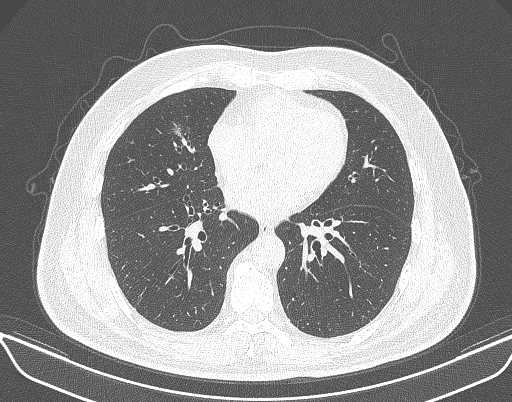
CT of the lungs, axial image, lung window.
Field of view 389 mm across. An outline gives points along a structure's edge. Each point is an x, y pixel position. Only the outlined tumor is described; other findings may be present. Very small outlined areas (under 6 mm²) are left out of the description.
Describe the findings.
Nodule within the right lung, with aerated lung around it, anteriorly, about 19 x 15 mm in this plane. Concerning for primary lung cancer.
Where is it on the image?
Its edge follows 178,122 182,126 182,132 180,134 183,136 186,142 184,144 179,143 175,146 173,144 174,142 172,139 174,137 177,138 180,136 176,134 173,135 169,131.